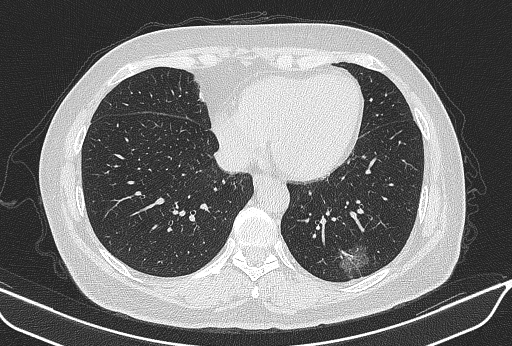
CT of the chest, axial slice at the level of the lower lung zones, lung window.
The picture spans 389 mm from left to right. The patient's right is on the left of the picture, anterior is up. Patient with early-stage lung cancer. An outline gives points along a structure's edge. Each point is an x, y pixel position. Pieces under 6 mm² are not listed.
- Findings: A nodule is seen in the lower left lung, surrounded by aerated lung, toward the back; it measures about 26 by 22 mm here.
- Position: 350,245 365,246 367,249 366,256 369,258 369,261 358,267 356,270 347,272 343,268 340,267 339,265 340,262 337,260 336,257 337,253 340,250 343,249 346,251.
- Impression: This is the known early-stage lung cancer.